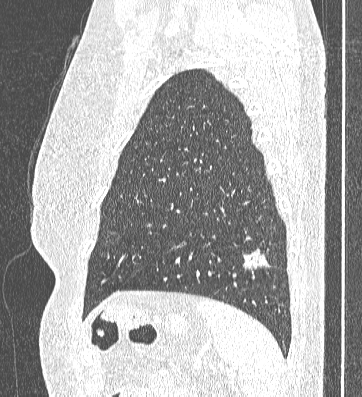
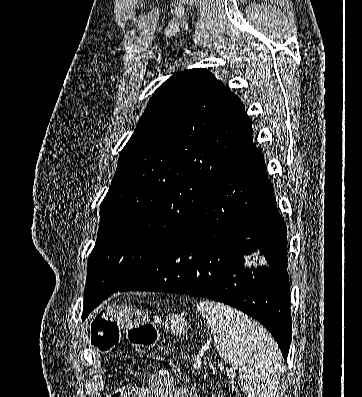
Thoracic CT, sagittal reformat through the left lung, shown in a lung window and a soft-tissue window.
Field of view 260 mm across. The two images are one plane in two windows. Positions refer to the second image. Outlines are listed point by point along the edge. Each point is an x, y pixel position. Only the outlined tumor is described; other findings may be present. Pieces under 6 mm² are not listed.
Findings: Solid nodule within the lower left lung, with aerated lung around it, posteriorly, about 24 x 18 mm in this plane. Its edge follows 255,248 258,248 267,260 269,264 268,269 260,268 249,270 244,268 243,257 241,255 242,250 245,250 247,253 251,249.
Impression: Primary lung cancer should be considered.